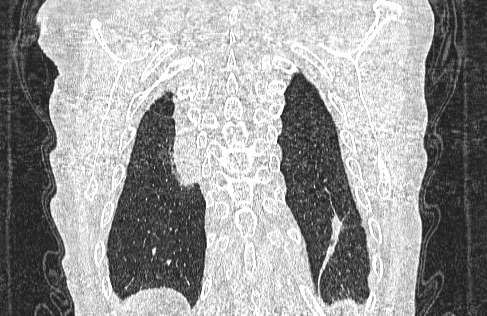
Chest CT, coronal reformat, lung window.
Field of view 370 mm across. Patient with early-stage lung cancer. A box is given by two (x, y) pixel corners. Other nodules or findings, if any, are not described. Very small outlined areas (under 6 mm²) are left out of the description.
Description: Lesion in the lower left lung, surrounded by aerated lung, about 25 by 15 mm in this plane. Location on the image: (330, 213)-(347, 244).
Conclusion: This is the known early-stage lung cancer.